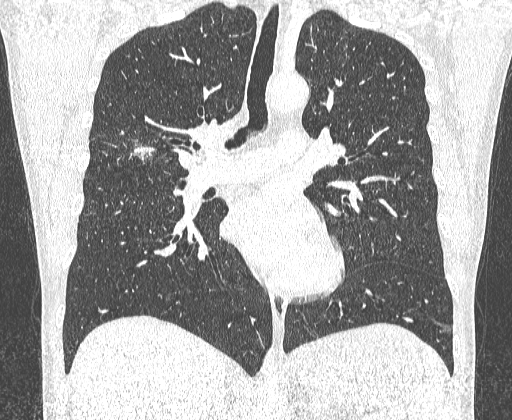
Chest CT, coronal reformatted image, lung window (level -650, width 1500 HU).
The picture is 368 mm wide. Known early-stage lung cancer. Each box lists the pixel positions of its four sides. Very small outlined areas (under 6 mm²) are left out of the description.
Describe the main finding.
Nodule within the mid right lung, with aerated lung around it, about 20 by 17 mm in this plane. This is the known early-stage lung cancer.
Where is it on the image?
Its bounding box is left=128, top=142, right=154, bottom=163.